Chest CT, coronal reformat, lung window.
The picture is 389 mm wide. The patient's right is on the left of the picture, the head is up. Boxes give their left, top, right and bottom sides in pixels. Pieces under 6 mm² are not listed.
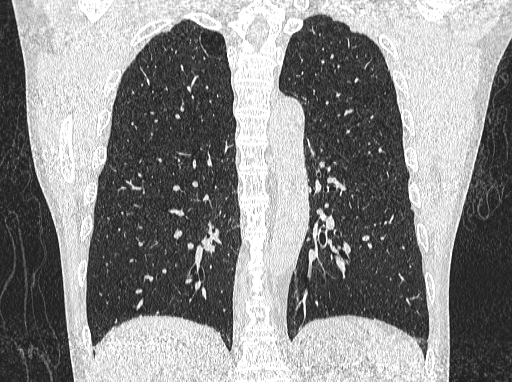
FINDINGS: Nodule within the lower right lung, about 10 x 9 mm in this plane. Its bounding box is left=204, top=242, right=214, bottom=253.
IMPRESSION: Concerning for primary lung cancer.